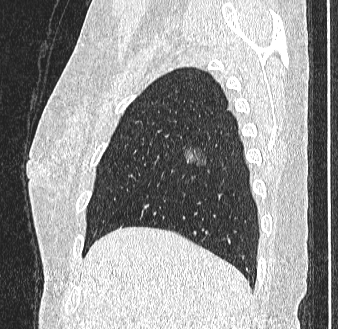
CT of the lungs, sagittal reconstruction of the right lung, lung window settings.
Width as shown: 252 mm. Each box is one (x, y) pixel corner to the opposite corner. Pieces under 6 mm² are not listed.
On this image: There is a nodule in the mid right lung, surrounded by aerated lung, measuring about 17 by 14 mm on this plane. It lies within (186, 149) to (205, 167).
IMPRESSION: Primary lung cancer should be considered.